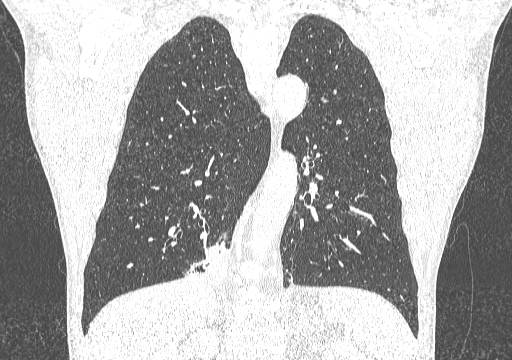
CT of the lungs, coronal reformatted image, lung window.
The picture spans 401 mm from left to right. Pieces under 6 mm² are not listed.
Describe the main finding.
This plane shows a solid mass in the lower right lung, about 42 x 29 mm. Primary lung cancer should be considered.